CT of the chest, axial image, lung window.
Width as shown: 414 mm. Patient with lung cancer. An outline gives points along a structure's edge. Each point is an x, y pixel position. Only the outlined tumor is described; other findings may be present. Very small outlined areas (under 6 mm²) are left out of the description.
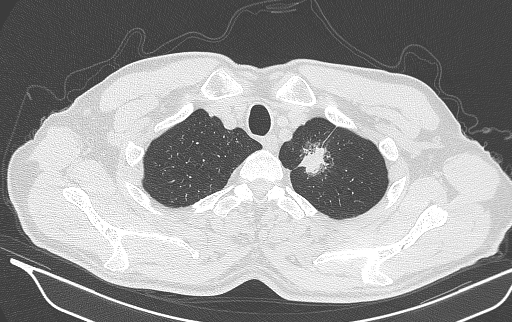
{"findings": "A lesion is seen within the upper left lung, with aerated lung around it; it measures about 29 x 27 mm here.", "position": "Its edge follows 306,142 312,143 317,142 322,147 327,147 330,151 332,165 330,167 326,167 322,172 307,173 305,171 305,169 301,166 301,161 303,159 303,155 301,150.", "impression": "In keeping with the known lung cancer."}